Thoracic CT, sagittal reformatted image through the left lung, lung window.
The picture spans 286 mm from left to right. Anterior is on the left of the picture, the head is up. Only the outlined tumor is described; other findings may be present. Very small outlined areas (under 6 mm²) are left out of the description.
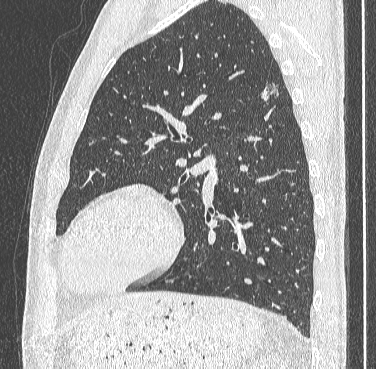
On this image: There is a nodule within the upper left lung, with aerated lung around it, posteriorly, measuring about 1.8 x 1.4 cm on this plane.
IMPRESSION: Concerning for primary lung cancer.